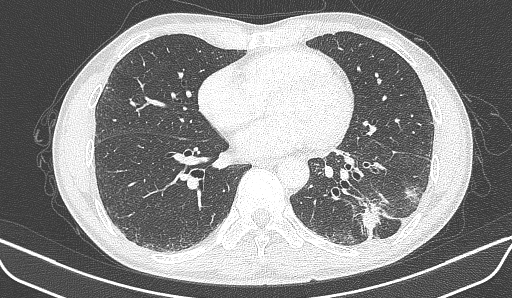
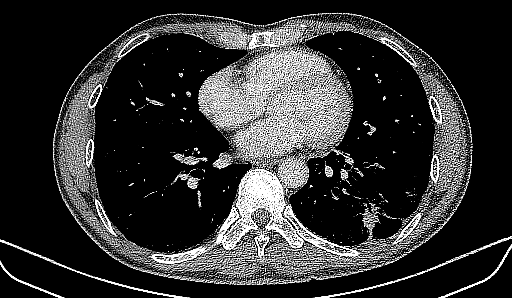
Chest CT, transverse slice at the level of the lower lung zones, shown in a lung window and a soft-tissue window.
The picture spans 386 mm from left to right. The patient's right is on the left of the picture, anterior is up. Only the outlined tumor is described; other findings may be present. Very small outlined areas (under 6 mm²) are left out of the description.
- Findings: A lesion is seen within the lower left lung, posteriorly; it measures about 26 x 18 mm here.
- Impression: Primary lung cancer should be considered.